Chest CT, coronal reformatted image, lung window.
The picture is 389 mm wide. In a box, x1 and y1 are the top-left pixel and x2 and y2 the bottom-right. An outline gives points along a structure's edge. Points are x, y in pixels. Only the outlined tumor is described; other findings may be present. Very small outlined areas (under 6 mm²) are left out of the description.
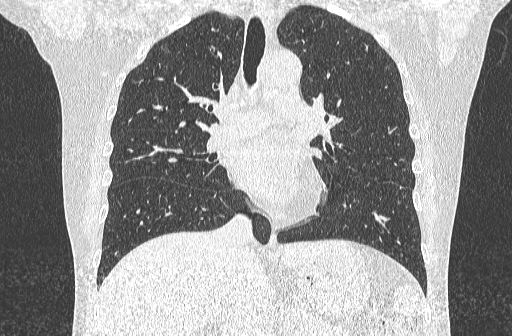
Description: The outlined tumor is cut in two separate parts on this plane. The tumor lies in the upper right lung, surrounded by aerated lung. Part 1 measures about 11 x 8 mm. Part 2 measures about 5 by 3 mm. Part 1. Its outline runs through 167,45 172,46 171,50 173,54 172,58 170,58 169,54 165,52 164,50 164,47. Part 2. Position: x1=174 y1=47 x2=177 y2=53.
Summary: Concerning for primary lung cancer.